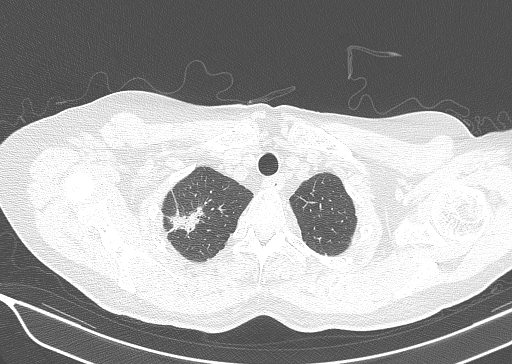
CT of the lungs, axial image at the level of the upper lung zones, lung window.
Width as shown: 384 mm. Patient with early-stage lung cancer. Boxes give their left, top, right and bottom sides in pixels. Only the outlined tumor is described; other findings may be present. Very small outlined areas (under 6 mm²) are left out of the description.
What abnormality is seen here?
A mass is seen within the upper right lung, with aerated lung around it; it measures about 31 by 24 mm here. This is the known early-stage lung cancer.
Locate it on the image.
Location on the image: left=167, top=206, right=204, bottom=236.